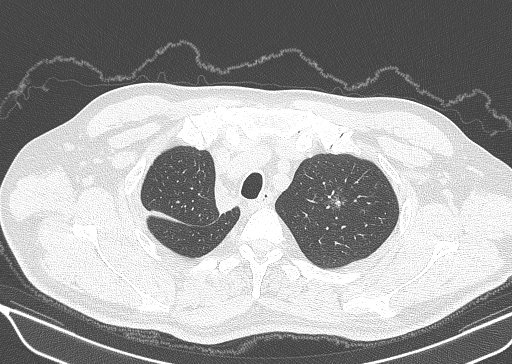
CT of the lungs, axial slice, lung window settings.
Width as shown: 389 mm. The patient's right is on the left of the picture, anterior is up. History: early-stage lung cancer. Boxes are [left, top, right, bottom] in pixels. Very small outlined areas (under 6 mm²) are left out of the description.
Description: Nodule within the upper left lung, with aerated lung around it, about 16 by 12 mm in this plane. Its bounding box is [327, 193, 347, 208].
IMPRESSION: In keeping with the known early-stage lung cancer.